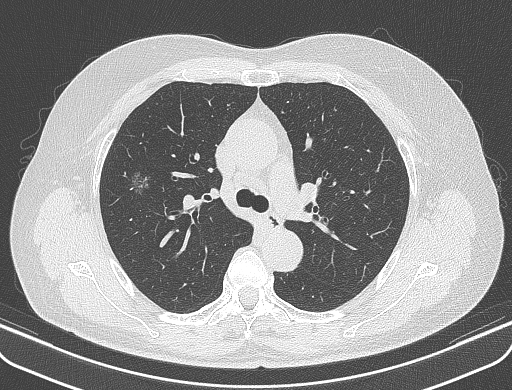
CT of the chest, transverse slice, lung window (level -600, width 1600 HU).
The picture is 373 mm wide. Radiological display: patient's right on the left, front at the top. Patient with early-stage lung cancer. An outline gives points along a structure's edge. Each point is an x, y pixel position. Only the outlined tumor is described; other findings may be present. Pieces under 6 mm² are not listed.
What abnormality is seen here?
Ground-glass nodule within the right lung, with aerated lung around it, about 2.0 x 1.7 cm in this plane. In keeping with the known early-stage lung cancer.
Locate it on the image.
Its edge follows (135, 172) (139, 172) (143, 176) (152, 175) (150, 178) (149, 183) (150, 185) (145, 191) (142, 190) (141, 191) (142, 193) (140, 195) (136, 193) (137, 191) (135, 188) (131, 191) (130, 179) (133, 176) (133, 173).